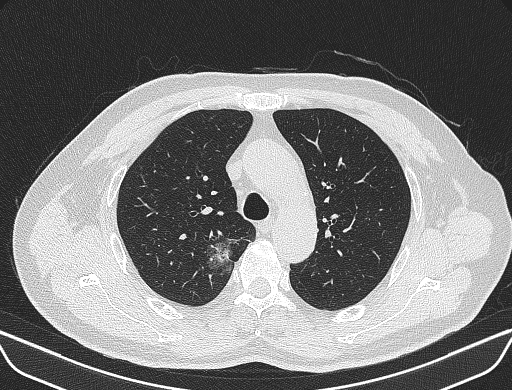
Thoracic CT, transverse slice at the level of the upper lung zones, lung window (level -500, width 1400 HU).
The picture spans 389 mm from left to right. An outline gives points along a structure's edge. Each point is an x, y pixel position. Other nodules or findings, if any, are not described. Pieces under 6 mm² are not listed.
{"findings": "This slice shows a nodule in the upper right lung, toward the back, about 30 x 21 mm.", "position": "233,236 238,241 236,244 236,247 230,250 232,251 231,252 232,255 230,257 232,262 226,266 224,265 221,268 213,269 208,264 209,255 207,251 214,244 216,244 219,240 221,241 226,237 230,239.", "impression": "Concerning for primary lung cancer."}